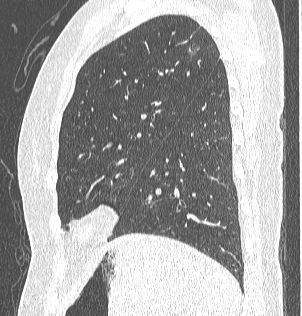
CT of the chest, sagittal reformatted image through the left lung, lung window (level -700, width 1500 HU).
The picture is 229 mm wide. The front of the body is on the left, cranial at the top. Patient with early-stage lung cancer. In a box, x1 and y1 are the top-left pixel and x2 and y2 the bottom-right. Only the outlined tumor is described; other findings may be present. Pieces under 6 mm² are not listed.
{"findings": "Nodule within the upper left lung, with aerated lung around it, posteriorly, about 1.3 x 1.2 cm in this plane.", "position": "x1=187 y1=41 x2=201 y2=56.", "impression": "In keeping with the known early-stage lung cancer."}